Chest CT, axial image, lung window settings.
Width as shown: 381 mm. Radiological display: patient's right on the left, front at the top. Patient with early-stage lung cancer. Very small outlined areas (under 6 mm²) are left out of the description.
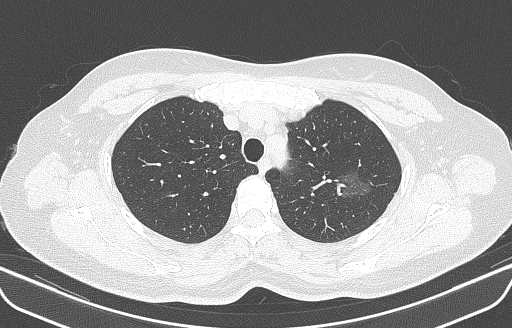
FINDINGS: This slice shows a nodule in the upper left lung, surrounded by aerated lung, about 24 by 22 mm.
IMPRESSION: This is the known early-stage lung cancer.